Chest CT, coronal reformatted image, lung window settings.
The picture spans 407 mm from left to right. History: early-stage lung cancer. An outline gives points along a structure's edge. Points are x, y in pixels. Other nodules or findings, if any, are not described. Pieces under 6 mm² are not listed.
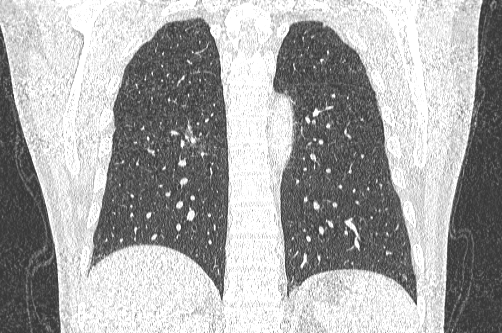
FINDINGS: This plane shows a lesion within the mid right lung, with aerated lung around it, about 10 by 9 mm. This plane passes near the tumor's edge. Its edge follows 187,126 192,128 193,130 191,136 185,135 184,128.